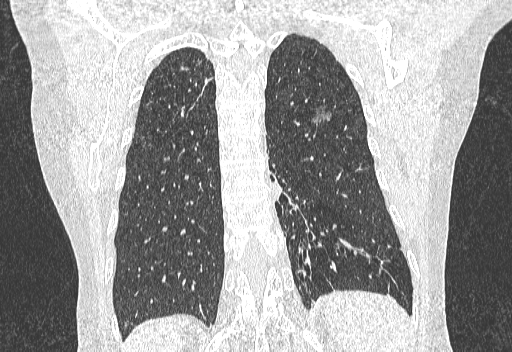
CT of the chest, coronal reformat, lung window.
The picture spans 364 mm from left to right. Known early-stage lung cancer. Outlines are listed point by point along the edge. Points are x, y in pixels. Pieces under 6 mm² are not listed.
{"findings": "A nodule is seen within the left lung, with aerated lung around it; it measures about 18 by 14 mm here.", "position": "Its outline runs through (322, 104) (325, 104) (328, 108) (330, 108) (331, 110) (330, 119) (326, 122) (325, 126) (322, 124) (320, 127) (315, 127) (311, 123) (311, 117).", "impression": "This is the known early-stage lung cancer."}